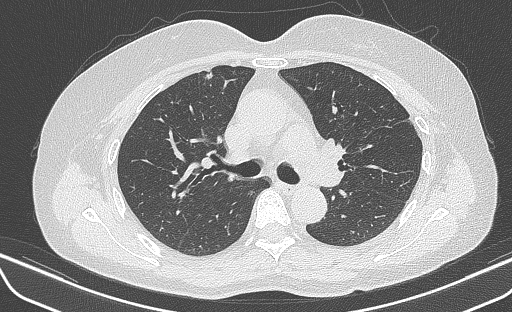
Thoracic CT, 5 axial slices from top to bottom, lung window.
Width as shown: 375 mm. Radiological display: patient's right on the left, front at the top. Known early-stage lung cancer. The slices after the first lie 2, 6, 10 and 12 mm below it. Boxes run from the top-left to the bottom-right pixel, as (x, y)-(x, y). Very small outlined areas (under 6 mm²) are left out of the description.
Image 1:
There is a nodule within the right lung, toward the front, measuring about 8 by 6 mm on this slice. The tumor is larger on the slices below. Its bounding box is (204, 72)-(213, 80).
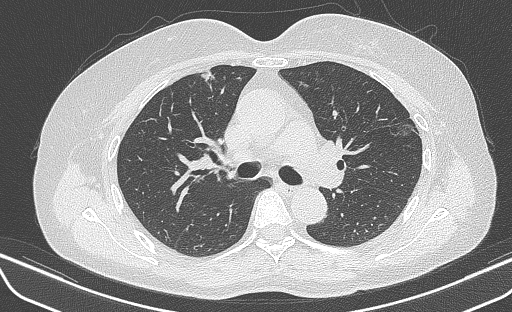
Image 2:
There is a nodule within the right lung, anteriorly, measuring about 11 by 8 mm on this slice. Position: (201, 71)-(215, 81).
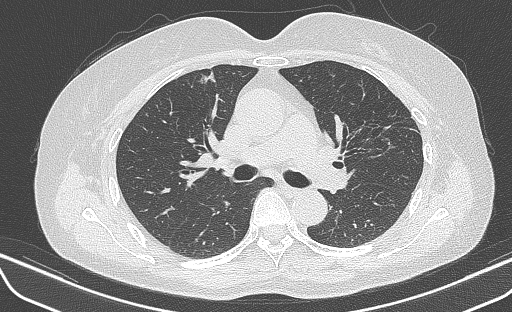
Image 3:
There is a nodule within the right lung, with aerated lung around it, anteriorly, measuring about 14 x 12 mm on this slice. Its bounding box is (199, 71)-(217, 84).
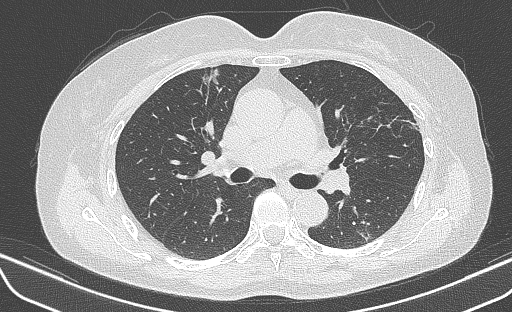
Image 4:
This slice shows a nodule in the right lung, toward the front, about 1.6 x 1.4 cm.
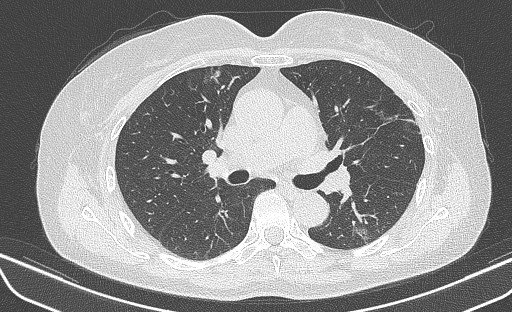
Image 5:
A nodule is seen within the right lung, with aerated lung around it, toward the front; it measures about 16 by 11 mm here.
Conclusion: Nodule measuring 16 by 14 mm on its widest slice and 16 mm from top to bottom, volume about 1.4 mL. This is the known early-stage lung cancer.